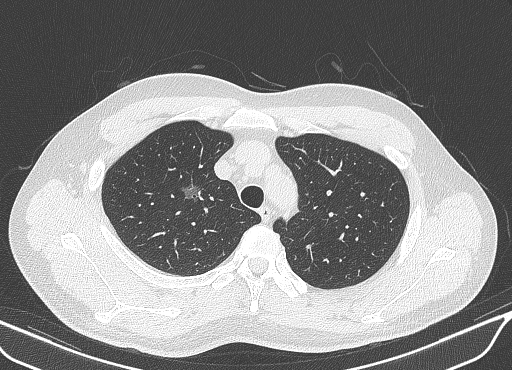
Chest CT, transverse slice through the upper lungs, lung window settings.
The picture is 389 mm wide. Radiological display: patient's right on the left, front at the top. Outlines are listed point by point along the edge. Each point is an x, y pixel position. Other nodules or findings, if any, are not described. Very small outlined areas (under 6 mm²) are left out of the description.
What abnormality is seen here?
This slice shows a pure ground-glass nodule in the upper right lung, surrounded by aerated lung, about 1.6 x 1.4 cm. Primary lung cancer should be considered.
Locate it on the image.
Its edge follows 186,185 199,187 201,196 197,201 195,202 190,201 186,198 183,190 184,186.